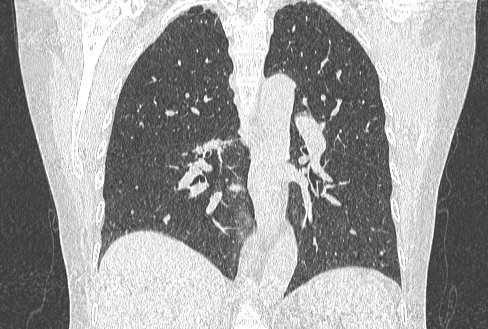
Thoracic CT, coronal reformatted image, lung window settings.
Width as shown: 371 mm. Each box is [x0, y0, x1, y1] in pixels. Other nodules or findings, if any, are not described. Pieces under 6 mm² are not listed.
- Findings: This plane shows a lesion in the mid right lung, about 1.3 x 1.1 cm. This plane passes near the tumor's edge.
- Position: [208, 142, 222, 153].